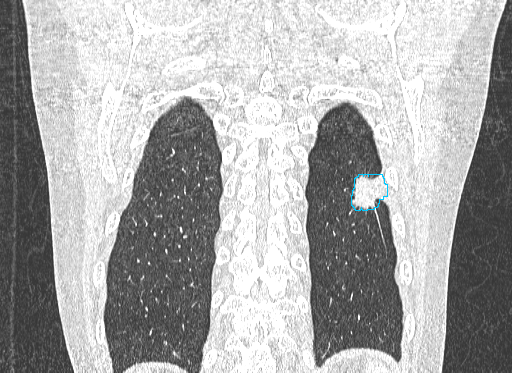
CT of the chest, coronal reconstruction, lung window settings.
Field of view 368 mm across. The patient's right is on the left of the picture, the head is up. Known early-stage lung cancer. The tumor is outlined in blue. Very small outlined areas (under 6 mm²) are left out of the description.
There is a solid mass within the mid left lung, measuring about 31 by 26 mm on this plane. In keeping with the known early-stage lung cancer.